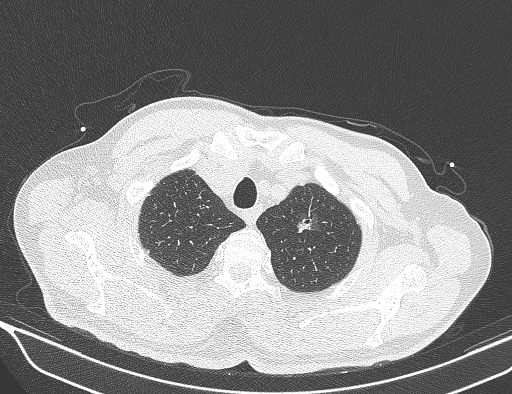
Chest CT, axial image, lung window settings.
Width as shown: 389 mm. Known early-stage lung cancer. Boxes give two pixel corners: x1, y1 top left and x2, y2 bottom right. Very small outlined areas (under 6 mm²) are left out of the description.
On this image: Two separate areas of tumor are outlined on this slice. The tumor lies in the upper left lung, surrounded by aerated lung. Part 1 measures about 22 x 20 mm. Part 2 measures about 4 x 3 mm. Part 1. Its bounding box is x1=297 y1=211 x2=322 y2=233. Part 2. It lies within x1=293 y1=221 x2=295 y2=224.
Impression: This is the known early-stage lung cancer.